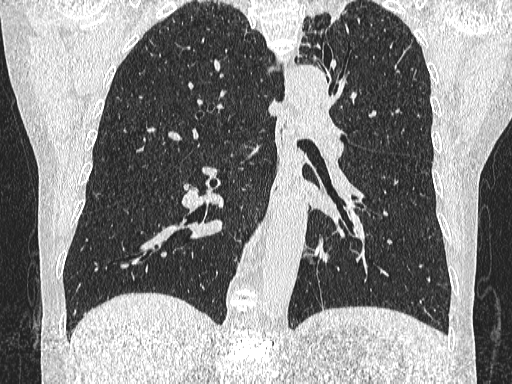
Chest CT, coronal reconstruction, lung window.
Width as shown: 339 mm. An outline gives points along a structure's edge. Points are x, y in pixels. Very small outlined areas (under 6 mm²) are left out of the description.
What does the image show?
A nodule is seen within the lower left lung, with aerated lung around it; it measures about 18 x 8 mm here. Concerning for primary lung cancer.
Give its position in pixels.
Its outline runs through 318,237 322,237 322,248 324,251 328,251 330,255 329,260 322,260 320,257 320,252 317,250.